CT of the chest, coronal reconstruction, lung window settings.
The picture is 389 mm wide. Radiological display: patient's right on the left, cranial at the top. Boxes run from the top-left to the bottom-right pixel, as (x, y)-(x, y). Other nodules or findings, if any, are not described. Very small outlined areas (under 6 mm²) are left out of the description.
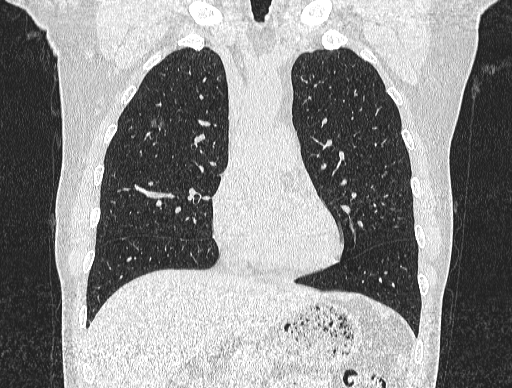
This plane shows a nodule in the right lung, surrounded by aerated lung, about 1.2 x 1.1 cm. Location on the image: (151, 117)-(163, 129). Primary lung cancer should be considered.